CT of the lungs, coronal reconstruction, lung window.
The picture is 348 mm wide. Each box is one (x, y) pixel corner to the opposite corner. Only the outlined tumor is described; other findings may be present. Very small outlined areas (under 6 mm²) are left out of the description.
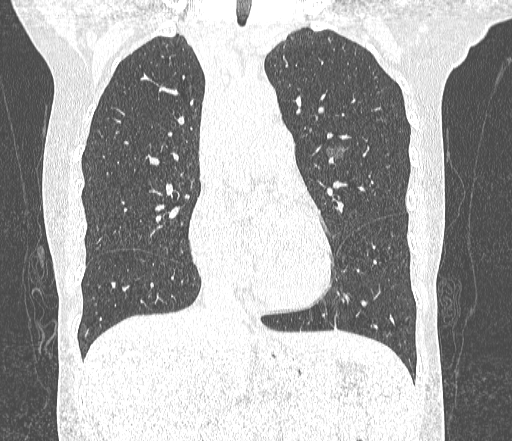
There is a nodule within the left lung, with aerated lung around it, measuring about 14 x 12 mm on this plane. Location on the image: (327, 144) to (345, 159). Primary lung cancer should be considered.